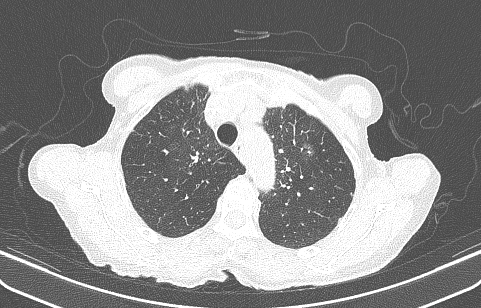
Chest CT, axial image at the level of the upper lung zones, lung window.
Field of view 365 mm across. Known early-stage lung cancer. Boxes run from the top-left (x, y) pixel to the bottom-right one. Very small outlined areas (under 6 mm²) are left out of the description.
This slice shows a nodule in the upper left lung, surrounded by aerated lung, about 13 x 11 mm. Position: (303, 144) to (315, 158). This is the known early-stage lung cancer.